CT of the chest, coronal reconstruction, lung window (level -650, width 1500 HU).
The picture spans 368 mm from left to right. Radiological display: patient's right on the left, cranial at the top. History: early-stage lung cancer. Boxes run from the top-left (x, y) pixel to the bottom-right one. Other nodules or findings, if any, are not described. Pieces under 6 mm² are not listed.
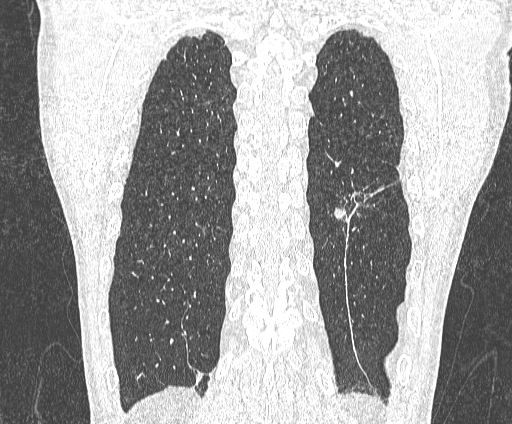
Description: A nodule is seen within the mid left lung, with aerated lung around it; it measures about 1.2 x 1.1 cm here. Only the margin of the tumor lies in this plane. Its bounding box is (333, 207) to (346, 220).